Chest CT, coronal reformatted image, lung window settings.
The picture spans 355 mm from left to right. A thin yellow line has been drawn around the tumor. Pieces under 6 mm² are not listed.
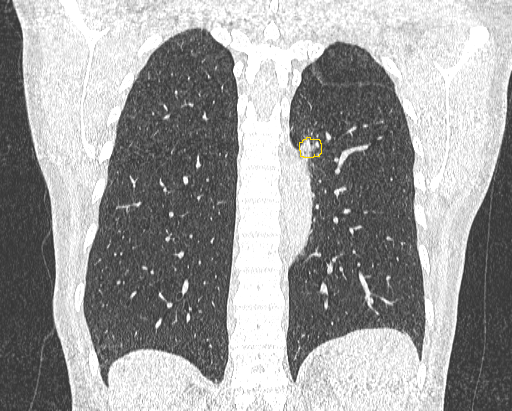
A nodule is seen within the mid left lung; it measures about 16 x 15 mm here. Concerning for primary lung cancer.